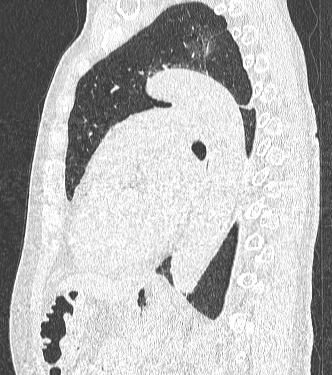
CT of the chest, sagittal reformat through the left lung, lung window.
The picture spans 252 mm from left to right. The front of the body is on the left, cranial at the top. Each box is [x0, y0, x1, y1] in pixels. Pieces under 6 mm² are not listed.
There is a mass in the upper left lung, measuring about 42 by 29 mm on this plane. Location on the image: [185, 17, 218, 69]. Concerning for primary lung cancer.